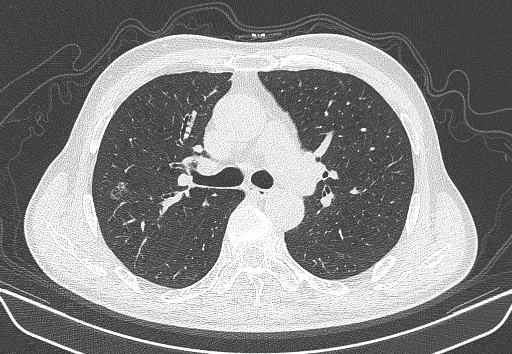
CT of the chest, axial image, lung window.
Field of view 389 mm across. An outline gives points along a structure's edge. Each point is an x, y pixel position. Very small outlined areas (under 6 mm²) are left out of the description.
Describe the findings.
Nodule within the mid right lung, with aerated lung around it, about 1.8 x 1.5 cm in this plane. Primary lung cancer should be considered.
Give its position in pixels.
Its edge follows 119,182 125,183 127,186 128,193 127,194 124,193 122,195 129,201 127,204 121,203 117,199 119,196 118,194 114,197 109,193 111,190 113,191 114,190 115,186.